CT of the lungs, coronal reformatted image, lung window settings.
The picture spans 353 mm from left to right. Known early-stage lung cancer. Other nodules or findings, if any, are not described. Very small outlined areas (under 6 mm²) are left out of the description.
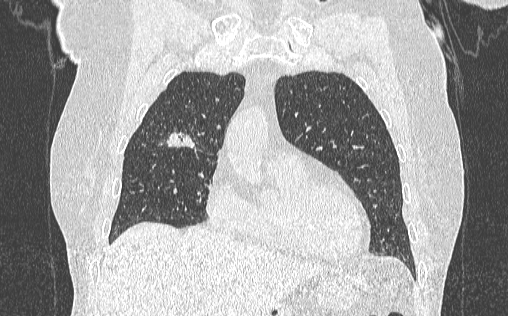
Findings: There is a lesion in the mid right lung, surrounded by aerated lung, measuring about 2.2 x 1.2 cm on this plane.
Conclusion: In keeping with the known early-stage lung cancer.